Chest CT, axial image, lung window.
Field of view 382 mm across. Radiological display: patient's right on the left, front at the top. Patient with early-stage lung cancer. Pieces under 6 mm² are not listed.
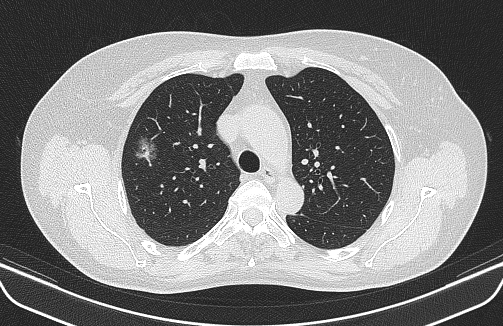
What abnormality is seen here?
A nodule is seen within the right lung, with aerated lung around it; it measures about 20 by 16 mm here. In keeping with the known early-stage lung cancer.